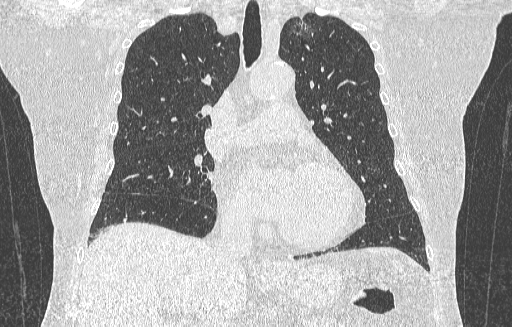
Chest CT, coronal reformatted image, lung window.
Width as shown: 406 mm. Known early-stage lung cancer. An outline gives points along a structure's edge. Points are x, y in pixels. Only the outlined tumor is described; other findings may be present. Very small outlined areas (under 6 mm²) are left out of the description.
On this image: Lesion within the upper left lung, with aerated lung around it, about 20 x 19 mm in this plane. Its edge follows (295, 18) (300, 18) (303, 20) (306, 18) (310, 19) (311, 23) (314, 26) (312, 36) (300, 37) (296, 36) (295, 34) (292, 34) (292, 30) (297, 29) (294, 24).
Summary: In keeping with the known early-stage lung cancer.